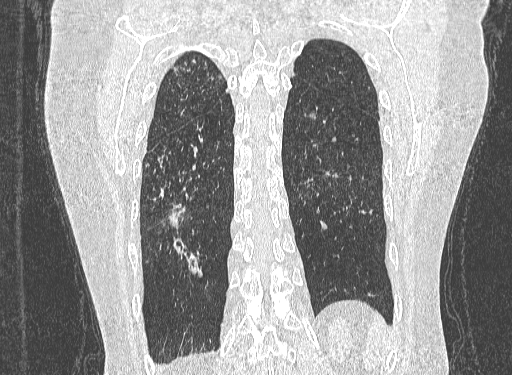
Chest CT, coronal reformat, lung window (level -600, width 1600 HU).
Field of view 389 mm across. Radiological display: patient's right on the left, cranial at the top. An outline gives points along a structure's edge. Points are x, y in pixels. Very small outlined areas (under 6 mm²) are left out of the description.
{"findings": "Nodule in the right lung, surrounded by aerated lung, about 19 by 13 mm in this plane.", "position": "Its outline runs through 174,205 176,207 184,208 184,211 181,215 182,223 178,225 175,229 173,228 173,224 171,223 168,217 171,211 171,208.", "impression": "Suspicious for primary lung cancer."}